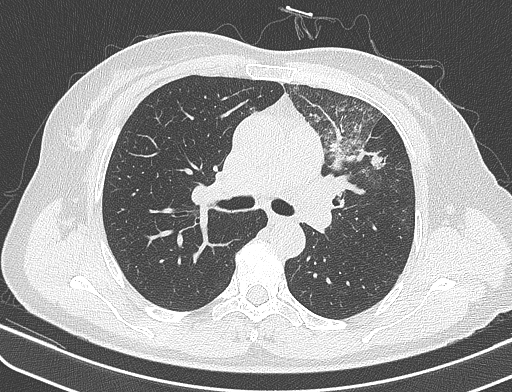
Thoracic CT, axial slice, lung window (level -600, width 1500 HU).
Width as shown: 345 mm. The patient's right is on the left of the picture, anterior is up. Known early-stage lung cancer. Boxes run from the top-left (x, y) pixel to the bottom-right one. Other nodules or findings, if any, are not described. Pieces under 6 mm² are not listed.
FINDINGS: Two separate areas of tumor are outlined on this slice. The tumor lies within the left lung, with aerated lung around it. Part 1 measures about 1.2 x 1.2 cm. Part 2 measures about 4 x 4 mm. The tumor is larger on the slices above. Part 1. It lies within (370, 154) to (385, 169). Part 2. It lies within (363, 167) to (368, 171).